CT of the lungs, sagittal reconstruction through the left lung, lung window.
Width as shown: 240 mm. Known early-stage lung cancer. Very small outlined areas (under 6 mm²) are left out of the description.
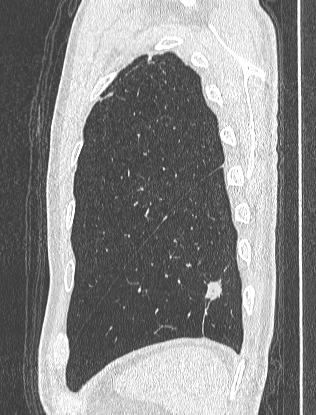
There is a nodule in the lower left lung, surrounded by aerated lung, toward the back, measuring about 19 x 14 mm on this plane. In keeping with the known early-stage lung cancer.